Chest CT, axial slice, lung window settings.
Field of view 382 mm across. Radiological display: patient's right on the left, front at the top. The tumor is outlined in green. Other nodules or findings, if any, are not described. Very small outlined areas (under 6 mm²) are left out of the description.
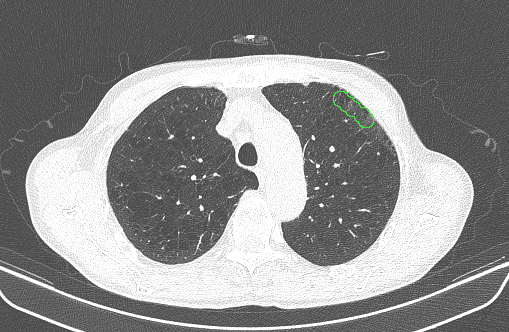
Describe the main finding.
A mass is seen within the upper left lung, anteriorly; it measures about 3.6 x 1.2 cm here. This slice lies near the upper end of the tumor.